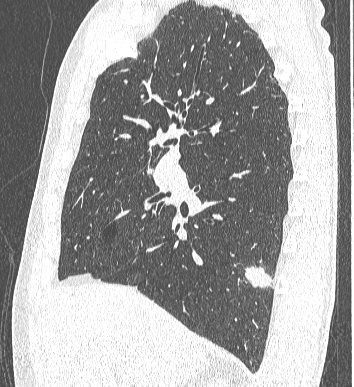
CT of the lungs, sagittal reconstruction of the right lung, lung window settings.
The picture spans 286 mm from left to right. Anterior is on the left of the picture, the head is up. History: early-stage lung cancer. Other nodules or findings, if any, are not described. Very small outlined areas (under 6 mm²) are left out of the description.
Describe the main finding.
This plane shows a solid lesion in the lower right lung, surrounded by aerated lung, toward the back, about 26 by 19 mm. In keeping with the known early-stage lung cancer.